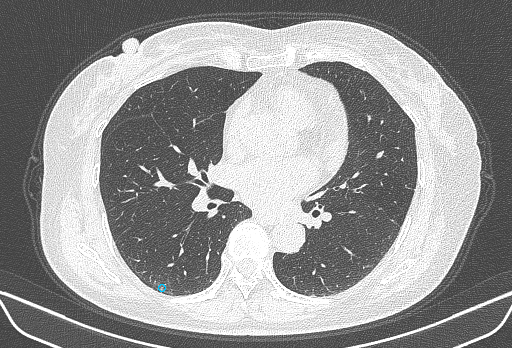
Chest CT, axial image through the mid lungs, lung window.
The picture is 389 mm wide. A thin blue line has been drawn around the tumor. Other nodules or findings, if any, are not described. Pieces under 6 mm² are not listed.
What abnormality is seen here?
A nodule is seen within the mid right lung, posteriorly; it measures about 5 by 5 mm here. This slice lies near the lower end of the tumor.